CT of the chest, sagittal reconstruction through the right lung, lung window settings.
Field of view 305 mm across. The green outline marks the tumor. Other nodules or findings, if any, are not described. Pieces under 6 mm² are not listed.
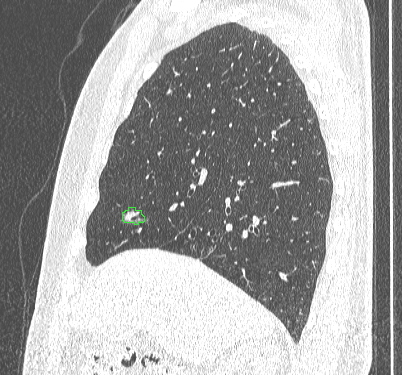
Description: A nodule is seen in the right lung, surrounded by aerated lung, toward the front; it measures about 17 by 12 mm here.
Conclusion: Suspicious for primary lung cancer.